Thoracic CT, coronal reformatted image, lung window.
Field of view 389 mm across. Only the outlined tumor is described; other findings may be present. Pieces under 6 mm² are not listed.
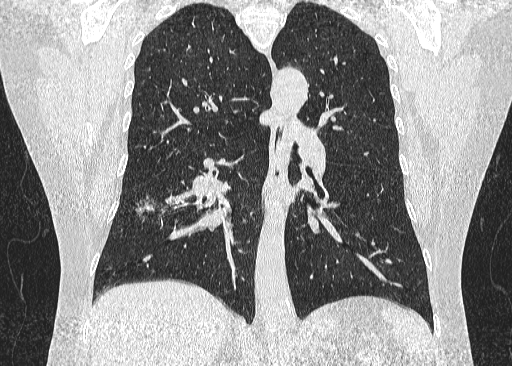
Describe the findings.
Nodule in the right lung, surrounded by aerated lung, about 22 x 17 mm in this plane. Suspicious for primary lung cancer.